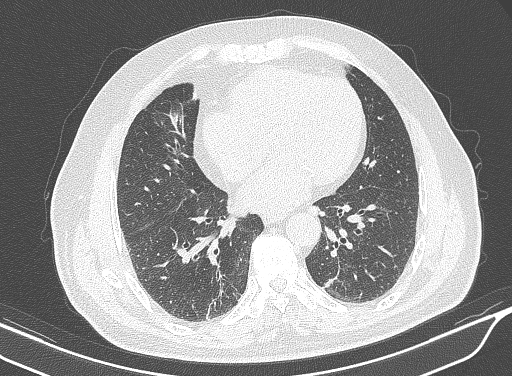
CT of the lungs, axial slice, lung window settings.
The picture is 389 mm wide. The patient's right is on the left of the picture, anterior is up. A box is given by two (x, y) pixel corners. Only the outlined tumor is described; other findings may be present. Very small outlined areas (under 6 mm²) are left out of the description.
{"findings": "This slice shows a nodule in the lower left lung, surrounded by aerated lung, posteriorly, about 5 x 2 mm. This slice lies near the lower end of the tumor.", "position": "(337, 261)-(339, 267)."}